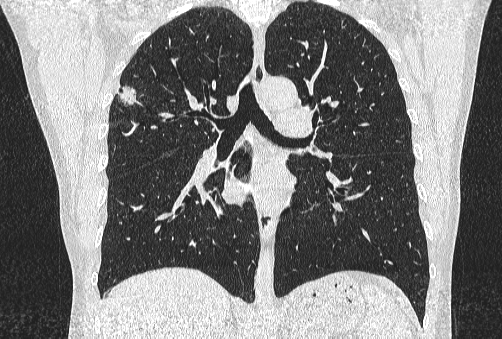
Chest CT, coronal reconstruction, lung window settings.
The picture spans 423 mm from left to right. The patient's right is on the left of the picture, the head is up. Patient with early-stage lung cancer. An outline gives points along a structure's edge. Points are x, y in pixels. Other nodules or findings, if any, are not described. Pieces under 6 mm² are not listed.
Solid nodule within the right lung, about 2.2 x 1.8 cm in this plane. Its outline runs through (123, 84) (129, 84) (131, 87) (136, 90) (137, 98) (139, 100) (138, 104) (133, 104) (132, 102) (123, 102) (117, 98) (118, 90) (122, 87). In keeping with the known early-stage lung cancer.